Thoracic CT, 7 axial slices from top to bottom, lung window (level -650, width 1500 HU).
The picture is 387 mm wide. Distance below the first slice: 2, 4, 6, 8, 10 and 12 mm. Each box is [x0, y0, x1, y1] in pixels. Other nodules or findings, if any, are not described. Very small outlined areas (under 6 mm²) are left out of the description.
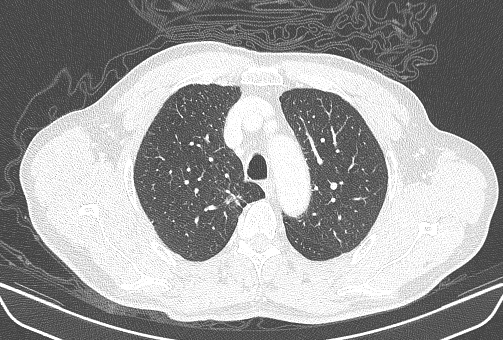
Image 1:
A nodule is seen within the upper right lung; it measures about 15 by 11 mm here. Its bounding box is [226, 191, 244, 205].
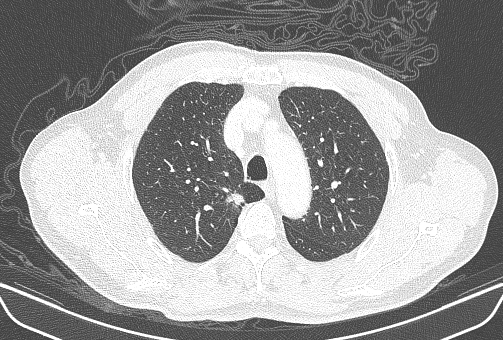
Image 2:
At this level it is about 17 by 14 mm. Location on the image: [225, 188, 245, 206].
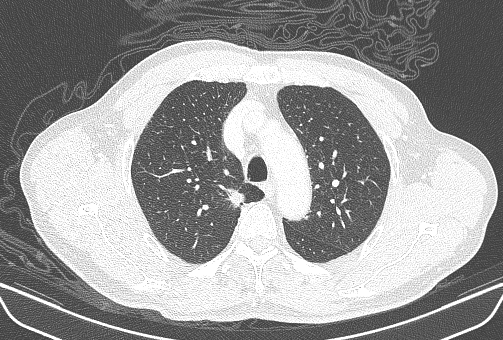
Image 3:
At this level it is about 17 by 14 mm. Position: [226, 187, 245, 207].
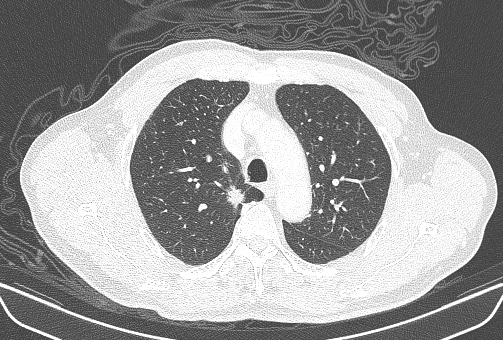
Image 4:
It measures about 1.7 x 1.5 cm on this slice. Position: [226, 187, 244, 207].
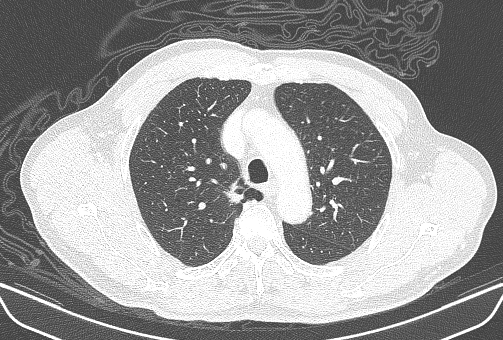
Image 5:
The solid nodule measures about 14 x 14 mm here. Position: [226, 189, 243, 206].
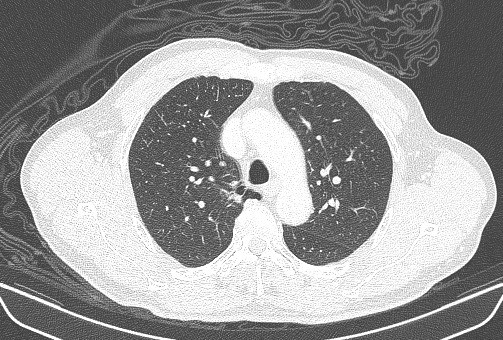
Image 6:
At this level it is about 14 by 10 mm. Its bounding box is [227, 191, 243, 203].
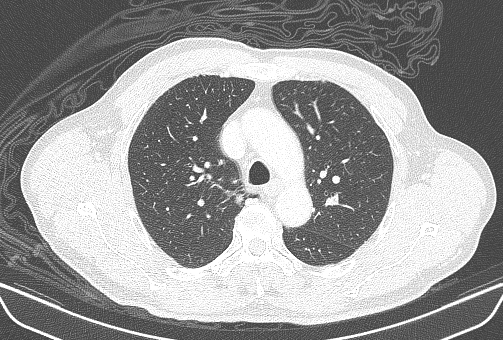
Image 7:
The nodule measures about 11 x 9 mm here. Its bounding box is [234, 193, 244, 204].
Summary: Solid nodule measuring 1.7 x 1.4 cm on its widest slice and 17 mm from top to bottom, volume about 1.9 mL. Suspicious for primary lung cancer.